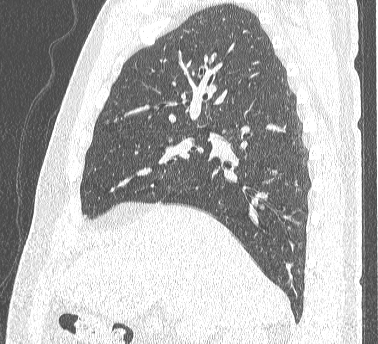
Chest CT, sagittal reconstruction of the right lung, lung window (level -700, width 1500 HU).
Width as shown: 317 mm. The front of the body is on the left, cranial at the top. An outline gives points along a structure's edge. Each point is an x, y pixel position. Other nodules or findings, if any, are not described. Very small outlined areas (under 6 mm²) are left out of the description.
Findings: Nodule in the right lung, surrounded by aerated lung, about 6 by 5 mm in this plane. Only the margin of the tumor lies in this plane. Its edge follows 208,104 211,105 211,108 209,110 206,108 206,105.